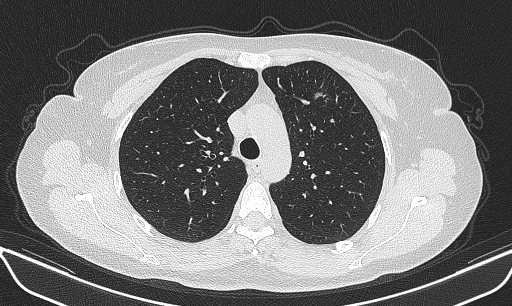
CT of the lungs, axial image through the upper lungs, lung window (level -500, width 1400 HU).
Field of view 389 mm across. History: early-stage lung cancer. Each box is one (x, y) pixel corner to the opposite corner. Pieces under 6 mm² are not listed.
A nodule is seen in the upper left lung, surrounded by aerated lung, toward the front; it measures about 1.2 x 1.0 cm here. Position: (313, 89) to (327, 103). In keeping with the known early-stage lung cancer.